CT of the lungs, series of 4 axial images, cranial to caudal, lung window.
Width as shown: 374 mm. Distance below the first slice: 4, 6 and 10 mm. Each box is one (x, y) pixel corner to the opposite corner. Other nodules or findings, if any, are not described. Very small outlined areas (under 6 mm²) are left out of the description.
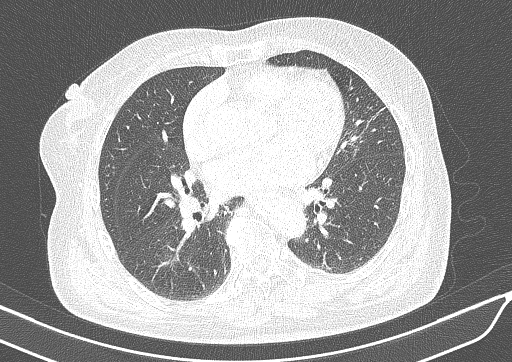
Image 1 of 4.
A nodule is seen within the lower right lung, with aerated lung around it, toward the back; it measures about 9 by 6 mm here. The tumor is larger on the slices below. Position: (165, 258) to (176, 265).
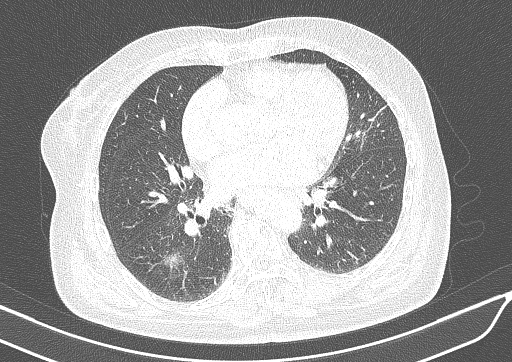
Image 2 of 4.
The nodule measures about 1.6 x 1.4 cm here.
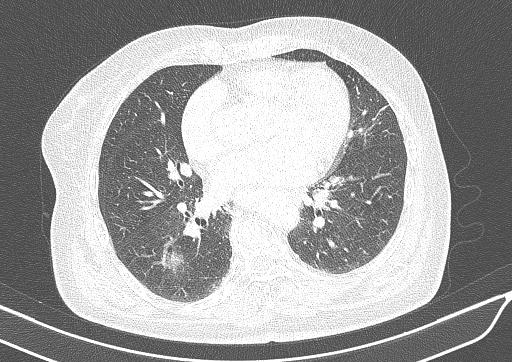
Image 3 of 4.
At this level it is about 1.7 x 1.5 cm.
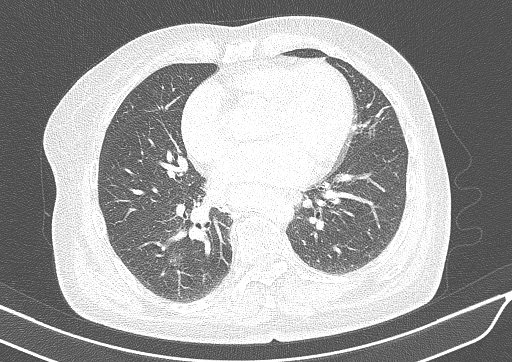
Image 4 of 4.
It measures about 1.1 x 1.1 cm on this slice. It lies within (169, 254) to (181, 268).
Conclusion: The nodule measures 17 by 15 mm at its widest and spans 16 mm craniocaudally. Concerning for primary lung cancer.